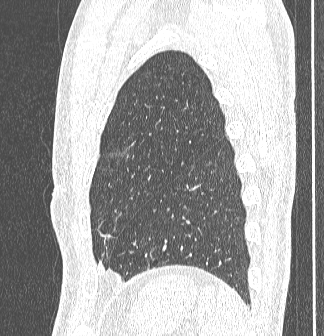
CT of the lungs, sagittal reformat of the left lung, lung window settings.
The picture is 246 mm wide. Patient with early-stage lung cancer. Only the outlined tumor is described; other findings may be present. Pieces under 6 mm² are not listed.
Description: A nodule is seen in the mid left lung, surrounded by aerated lung; it measures about 19 by 14 mm here.
IMPRESSION: This is the known early-stage lung cancer.